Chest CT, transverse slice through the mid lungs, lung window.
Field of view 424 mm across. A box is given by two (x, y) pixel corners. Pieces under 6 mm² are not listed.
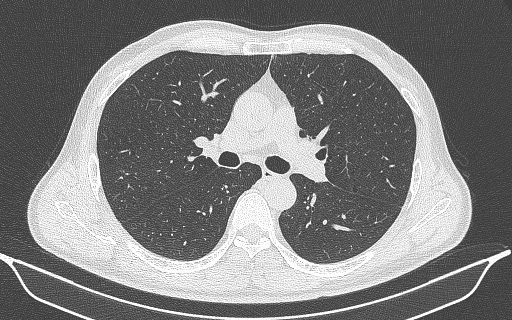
- Findings: There is a nodule within the mid right lung, with aerated lung around it, measuring about 9 by 5 mm on this slice. The tumor is larger on the slices above.
- Position: (117, 161)-(122, 171).